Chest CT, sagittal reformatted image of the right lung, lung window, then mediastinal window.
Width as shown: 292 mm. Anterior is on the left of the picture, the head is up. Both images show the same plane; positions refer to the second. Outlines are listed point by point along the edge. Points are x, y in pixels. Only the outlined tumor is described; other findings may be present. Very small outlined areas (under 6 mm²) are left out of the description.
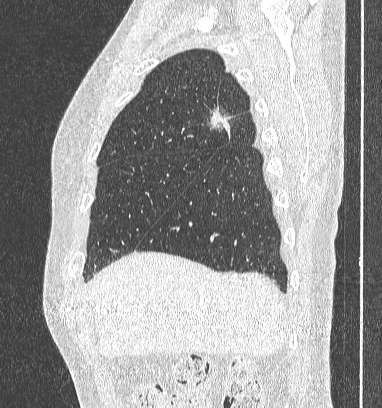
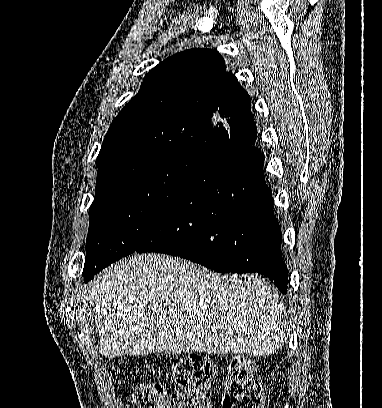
Description: There is a nodule in the right lung, surrounded by aerated lung, measuring about 23 x 21 mm on this plane. Its edge follows (214, 106) (222, 107) (226, 115) (228, 114) (232, 115) (232, 118) (229, 120) (229, 123) (232, 125) (231, 130) (216, 130) (215, 128) (213, 130) (210, 126) (207, 126) (207, 120) (209, 119) (209, 116) (212, 113).
Conclusion: Concerning for primary lung cancer.